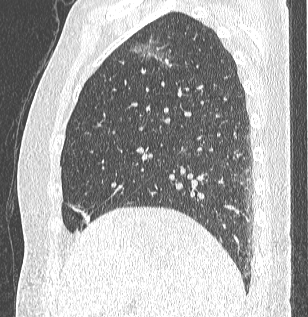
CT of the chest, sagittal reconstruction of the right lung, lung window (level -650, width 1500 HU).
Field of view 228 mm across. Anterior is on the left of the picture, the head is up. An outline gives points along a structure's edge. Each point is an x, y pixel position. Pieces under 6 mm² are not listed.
On this image: There is a mass in the upper right lung, surrounded by aerated lung, measuring about 32 by 22 mm on this plane. Its outline runs through (152, 34) (160, 36) (161, 50) (163, 53) (168, 54) (168, 62) (165, 62) (164, 64) (162, 64) (160, 58) (150, 57) (143, 60) (137, 56) (136, 53) (129, 53) (129, 47) (133, 47) (135, 42) (147, 43) (149, 41) (149, 36).
Summary: Suspicious for primary lung cancer.